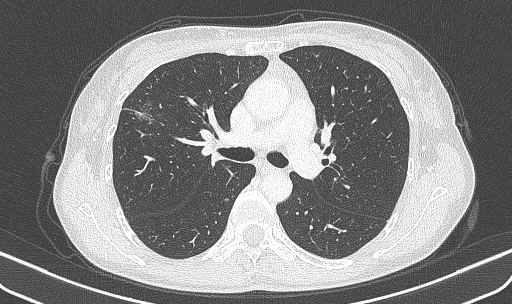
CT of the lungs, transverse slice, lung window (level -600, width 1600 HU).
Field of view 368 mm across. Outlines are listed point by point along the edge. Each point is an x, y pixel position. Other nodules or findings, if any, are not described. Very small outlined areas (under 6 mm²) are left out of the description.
FINDINGS: A nodule is seen within the mid right lung, with aerated lung around it; it measures about 20 by 17 mm here. Its edge follows (146, 102) (155, 103) (156, 118) (153, 118) (151, 120) (152, 123) (148, 123) (145, 127) (143, 127) (139, 123) (138, 117) (135, 114) (136, 112) (135, 110) (140, 106) (142, 107).
Conclusion: Primary lung cancer should be considered.